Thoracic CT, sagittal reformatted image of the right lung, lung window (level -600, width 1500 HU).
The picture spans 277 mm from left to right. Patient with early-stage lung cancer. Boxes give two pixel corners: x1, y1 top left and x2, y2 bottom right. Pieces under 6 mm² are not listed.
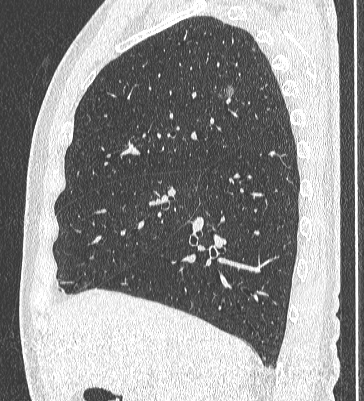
This plane shows a nodule within the upper right lung, with aerated lung around it, toward the back, about 9 x 6 mm. Only the margin of the tumor lies in this plane. Position: x1=226 y1=86 x2=233 y2=97.